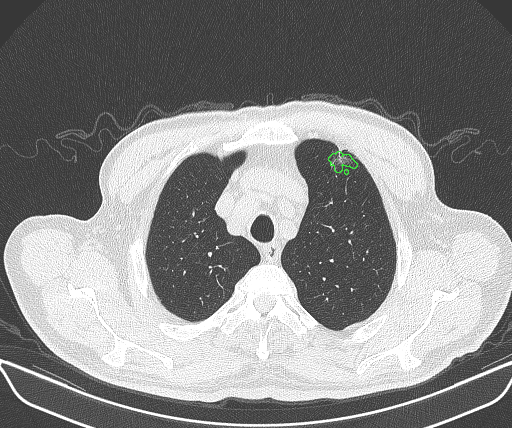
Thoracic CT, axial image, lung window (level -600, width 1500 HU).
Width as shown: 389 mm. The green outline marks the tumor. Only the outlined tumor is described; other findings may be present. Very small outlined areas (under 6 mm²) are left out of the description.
On this image: Lesion in the upper left lung, surrounded by aerated lung, anteriorly, about 2.2 x 1.5 cm in this plane.
Conclusion: Primary lung cancer should be considered.